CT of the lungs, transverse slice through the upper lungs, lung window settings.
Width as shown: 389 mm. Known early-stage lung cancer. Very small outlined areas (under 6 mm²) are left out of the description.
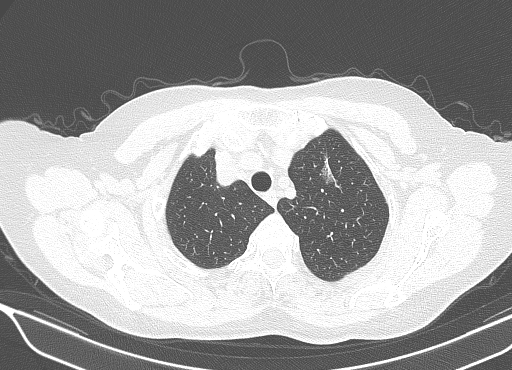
Nodule within the upper left lung, with aerated lung around it, anteriorly, about 33 by 13 mm in this plane. In keeping with the known early-stage lung cancer.